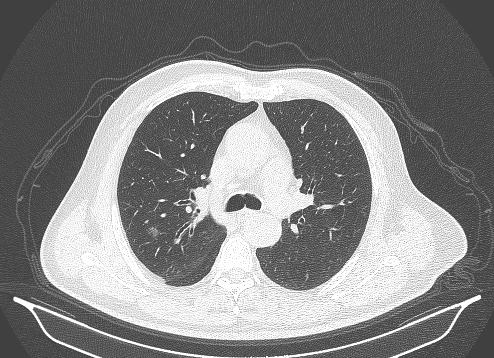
CT of the chest, transverse slice, lung window settings.
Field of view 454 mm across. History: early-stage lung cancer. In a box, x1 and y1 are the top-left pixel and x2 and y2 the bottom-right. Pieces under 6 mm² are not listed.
FINDINGS: A ground-glass nodule is seen in the right lung, surrounded by aerated lung, posteriorly; it measures about 13 x 10 mm here. It lies within x1=148 y1=227 x2=159 y2=238.
Conclusion: This is the known early-stage lung cancer.